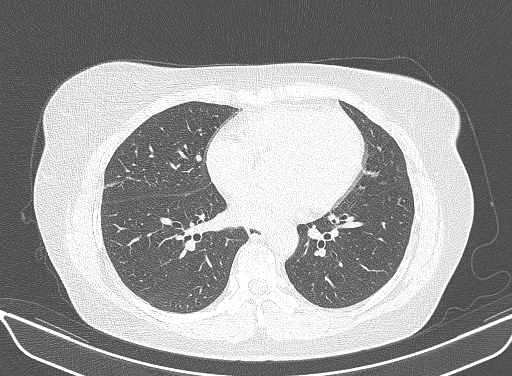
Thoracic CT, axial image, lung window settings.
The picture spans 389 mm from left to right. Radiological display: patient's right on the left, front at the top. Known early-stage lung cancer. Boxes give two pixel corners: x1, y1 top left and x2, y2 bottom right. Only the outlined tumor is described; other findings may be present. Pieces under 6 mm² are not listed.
On this image: Nodule within the right lung, with aerated lung around it, about 10 x 8 mm in this plane. This slice lies near the lower end of the tumor. Location on the image: x1=123 y1=170 x2=134 y2=179.